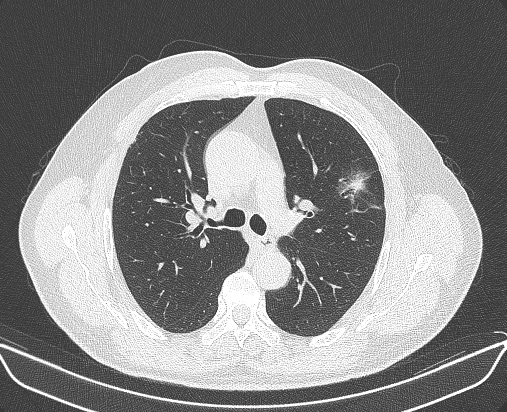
CT of the chest, axial slice, lung window.
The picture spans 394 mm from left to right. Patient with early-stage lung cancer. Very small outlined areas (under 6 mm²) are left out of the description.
There is a lesion in the left lung, surrounded by aerated lung, measuring about 30 by 26 mm on this slice. In keeping with the known early-stage lung cancer.